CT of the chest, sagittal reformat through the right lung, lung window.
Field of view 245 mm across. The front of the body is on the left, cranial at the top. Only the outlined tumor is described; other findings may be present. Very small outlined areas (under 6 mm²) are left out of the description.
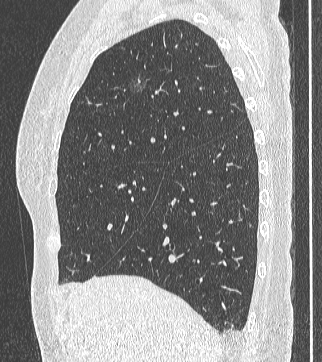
Findings: There is a nodule within the upper right lung, with aerated lung around it, measuring about 1.6 x 1.2 cm on this plane.
Summary: Concerning for primary lung cancer.